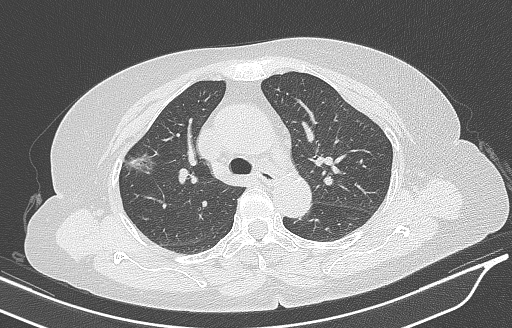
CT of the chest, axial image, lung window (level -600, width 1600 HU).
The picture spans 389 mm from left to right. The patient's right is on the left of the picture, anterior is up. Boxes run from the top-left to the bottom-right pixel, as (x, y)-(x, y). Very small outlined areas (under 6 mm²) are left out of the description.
Findings: There is a nodule within the right lung, with aerated lung around it, measuring about 2.2 x 1.8 cm on this slice. Location on the image: (125, 153)-(153, 172).
Summary: Concerning for primary lung cancer.